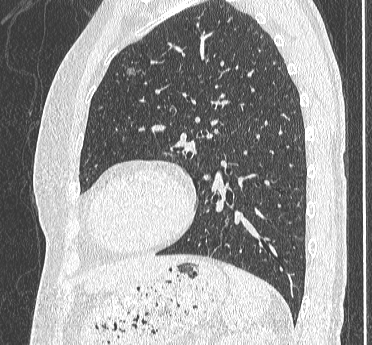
Chest CT, sagittal reformatted image through the left lung, lung window (level -600, width 1500 HU).
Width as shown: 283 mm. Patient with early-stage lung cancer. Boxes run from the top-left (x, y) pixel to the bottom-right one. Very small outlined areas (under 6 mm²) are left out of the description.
- Findings: This plane shows a nodule in the upper left lung, surrounded by aerated lung, anteriorly, about 1.1 x 1.0 cm.
- Position: Its bounding box is (126, 66) to (138, 78).
- Impression: In keeping with the known early-stage lung cancer.